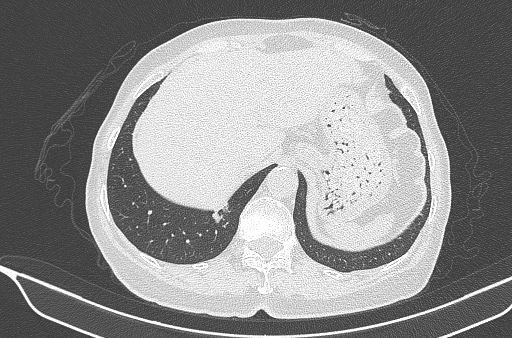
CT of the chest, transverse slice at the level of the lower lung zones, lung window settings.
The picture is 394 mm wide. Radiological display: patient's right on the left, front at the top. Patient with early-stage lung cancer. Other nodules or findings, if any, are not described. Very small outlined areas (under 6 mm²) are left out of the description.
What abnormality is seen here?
Nodule within the lower right lung, about 17 by 10 mm in this plane. In keeping with the known early-stage lung cancer.